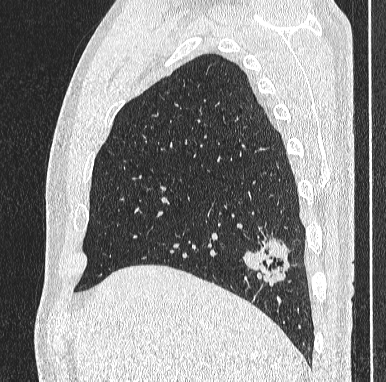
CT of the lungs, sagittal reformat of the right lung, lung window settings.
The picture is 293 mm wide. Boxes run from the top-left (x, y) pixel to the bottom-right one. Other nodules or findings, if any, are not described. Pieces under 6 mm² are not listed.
{"findings": "There is a solid mass in the lower right lung, surrounded by aerated lung, toward the back, measuring about 44 x 36 mm on this plane.", "position": "It lies within (244, 230) to (290, 286).", "impression": "Concerning for primary lung cancer."}